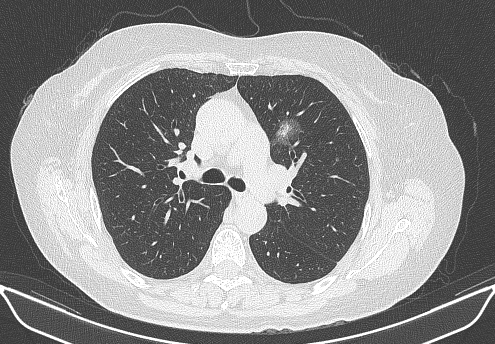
Chest CT, axial image, lung window (level -600, width 1500 HU).
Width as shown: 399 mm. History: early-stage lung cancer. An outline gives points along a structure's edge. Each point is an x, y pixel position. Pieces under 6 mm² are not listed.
Pure ground-glass nodule in the mid left lung, surrounded by aerated lung, toward the front, about 2.5 x 1.9 cm in this plane. Outline: 286,119 296,120 299,124 298,127 301,128 302,130 295,136 293,142 289,144 284,144 283,146 276,143 275,139 277,136 275,134 275,131 278,129 277,127 280,122. In keeping with the known early-stage lung cancer.